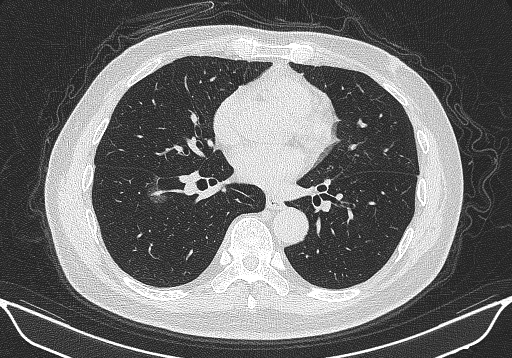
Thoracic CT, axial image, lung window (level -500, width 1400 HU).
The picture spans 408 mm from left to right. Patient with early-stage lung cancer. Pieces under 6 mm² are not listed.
A nodule is seen within the right lung, with aerated lung around it; it measures about 2.3 x 1.9 cm here. This is the known early-stage lung cancer.